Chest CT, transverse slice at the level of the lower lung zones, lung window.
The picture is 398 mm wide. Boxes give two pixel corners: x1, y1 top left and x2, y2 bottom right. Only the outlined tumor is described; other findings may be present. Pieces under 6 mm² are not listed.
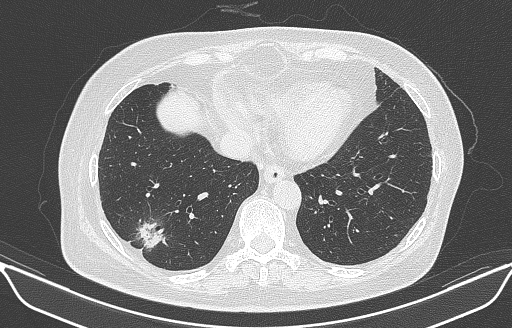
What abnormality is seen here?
There is a nodule in the lower right lung, surrounded by aerated lung, posteriorly, measuring about 2.5 x 2.3 cm on this slice. Suspicious for primary lung cancer.
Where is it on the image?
Its bounding box is x1=136 y1=220 x2=166 y2=248.